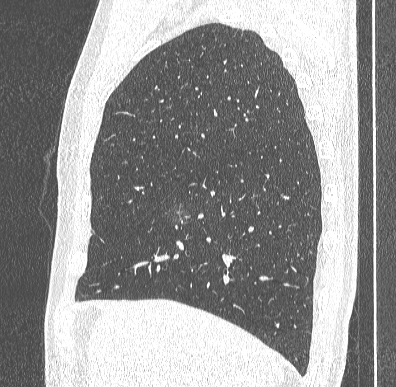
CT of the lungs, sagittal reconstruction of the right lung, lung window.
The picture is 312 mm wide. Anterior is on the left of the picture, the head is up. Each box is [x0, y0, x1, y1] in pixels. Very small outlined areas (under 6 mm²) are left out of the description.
{"findings": "Two separate areas of tumor are outlined on this plane. The tumor lies in the right lung, surrounded by aerated lung. Part 1 measures about 2.1 x 1.7 cm. Part 2 measures about 9 by 3 mm.", "position": "Part 1. It lies within [169, 201, 190, 223]. Part 2. It lies within [164, 208, 168, 218].", "impression": "Suspicious for primary lung cancer."}